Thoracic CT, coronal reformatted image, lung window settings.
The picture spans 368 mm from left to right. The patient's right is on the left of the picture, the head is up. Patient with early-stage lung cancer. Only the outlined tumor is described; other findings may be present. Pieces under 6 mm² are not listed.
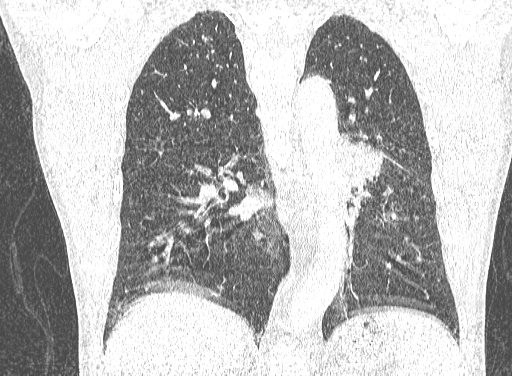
Description: A solid mass is seen within the mid left lung; it measures about 40 x 38 mm here.
IMPRESSION: In keeping with the known early-stage lung cancer.